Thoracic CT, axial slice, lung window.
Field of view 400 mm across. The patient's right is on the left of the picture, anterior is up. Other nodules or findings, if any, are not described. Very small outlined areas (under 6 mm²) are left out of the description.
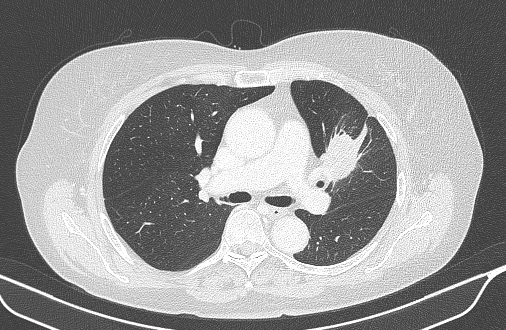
Solid mass in the left lung, about 36 x 31 mm in this plane. Suspicious for primary lung cancer.